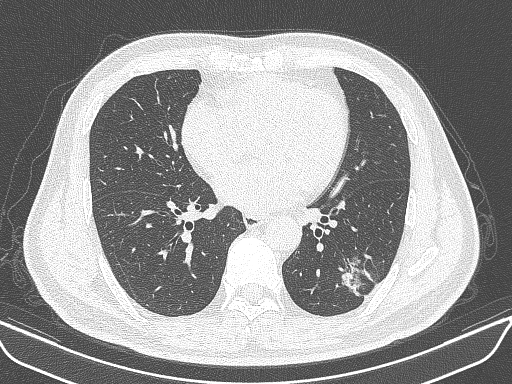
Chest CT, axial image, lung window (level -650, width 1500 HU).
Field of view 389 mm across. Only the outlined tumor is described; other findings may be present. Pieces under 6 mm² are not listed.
On this image: Nodule in the left lung, surrounded by aerated lung, toward the back, about 26 by 20 mm in this plane.
IMPRESSION: Primary lung cancer should be considered.